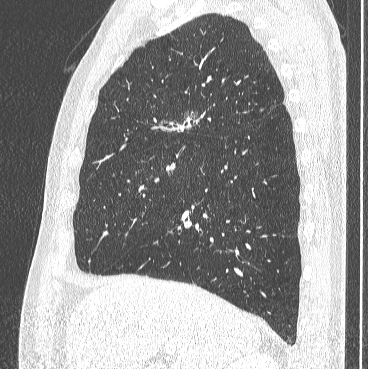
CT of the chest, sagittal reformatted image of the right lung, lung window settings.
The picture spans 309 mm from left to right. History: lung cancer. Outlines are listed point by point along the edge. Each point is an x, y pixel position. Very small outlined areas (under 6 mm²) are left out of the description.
On this image: A mass is seen within the right lung, with aerated lung around it; it measures about 39 by 21 mm here. Outline: (188, 112) (195, 112) (199, 115) (200, 118) (199, 124) (189, 132) (178, 132) (177, 134) (174, 134) (173, 132) (169, 132) (168, 134) (163, 134) (162, 132) (157, 131) (159, 128) (159, 123) (157, 120) (158, 118) (163, 117) (182, 118) (184, 116) (184, 114).
IMPRESSION: This is the known lung cancer.